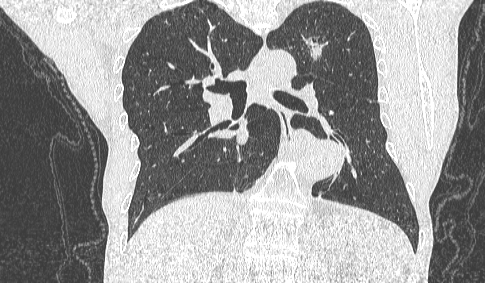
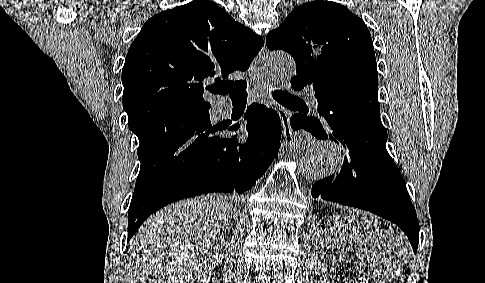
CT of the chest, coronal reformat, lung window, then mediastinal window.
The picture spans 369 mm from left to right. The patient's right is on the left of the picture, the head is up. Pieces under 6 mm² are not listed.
{"findings": "A nodule is seen in the upper left lung, surrounded by aerated lung; it measures about 2.0 x 1.5 cm here.", "impression": "Primary lung cancer should be considered."}